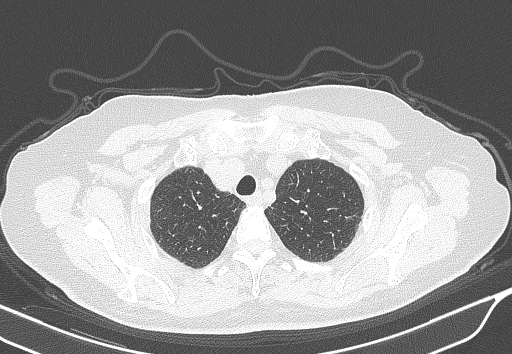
Thoracic CT, 7 axial slices from top to bottom, lung window settings.
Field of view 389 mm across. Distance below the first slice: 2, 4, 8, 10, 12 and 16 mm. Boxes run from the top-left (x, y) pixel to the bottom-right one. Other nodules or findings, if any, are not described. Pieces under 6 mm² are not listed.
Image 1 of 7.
This slice shows a nodule within the upper left lung, with aerated lung around it, about 8 by 7 mm. The tumor is larger on the slices below. Its bounding box is (345, 213) to (354, 221).
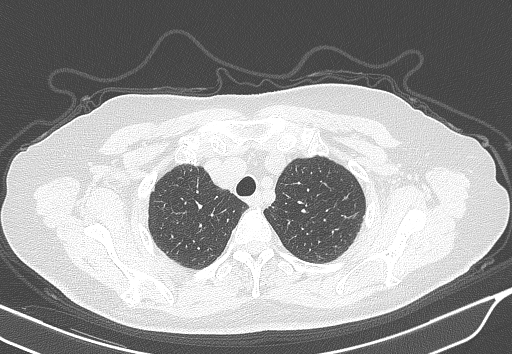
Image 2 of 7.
At this level it is about 11 x 7 mm. Its bounding box is (344, 211) to (357, 221).
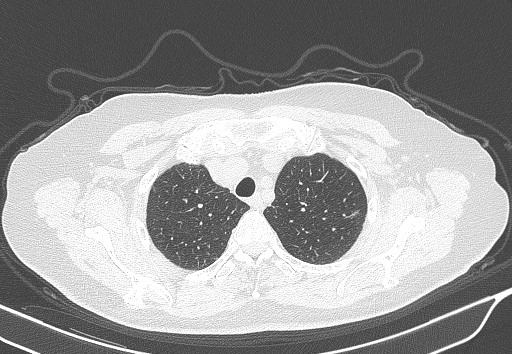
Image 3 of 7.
At this level it is about 1.4 x 1.1 cm. Its bounding box is (344, 208) to (359, 222).
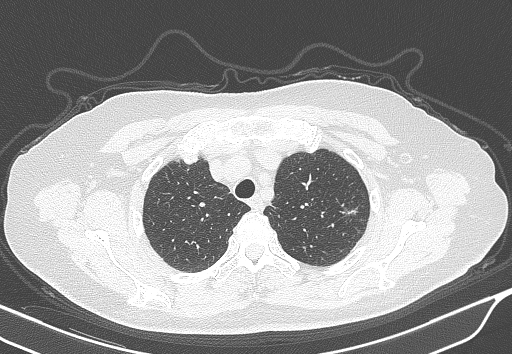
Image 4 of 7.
At this level it is about 18 x 15 mm. Position: (341, 205) to (359, 224).
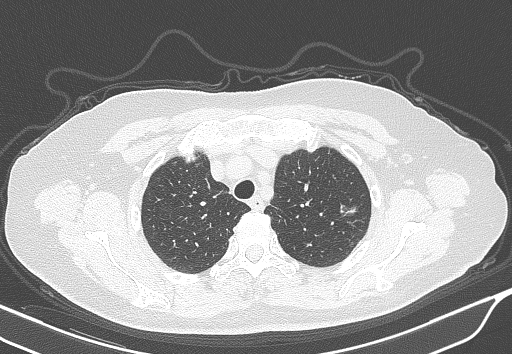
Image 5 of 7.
It measures about 16 by 12 mm on this slice. Position: (339, 203) to (357, 218).
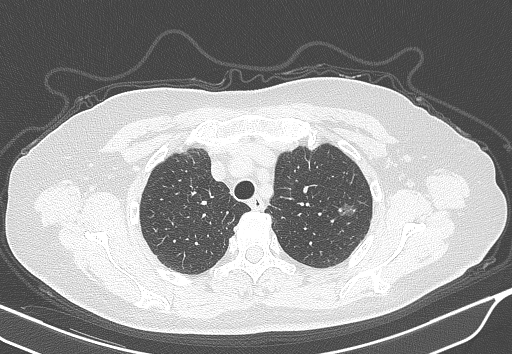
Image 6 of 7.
It measures about 1.4 x 1.2 cm on this slice. Position: (338, 203) to (356, 217).
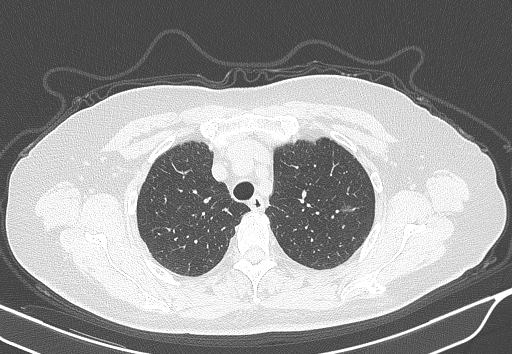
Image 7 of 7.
At this level it is about 14 x 10 mm. It lies within (340, 204) to (356, 214).
Impression: The nodule measures 18 x 15 mm at its widest and spans 20 mm craniocaudally. Primary lung cancer should be considered.